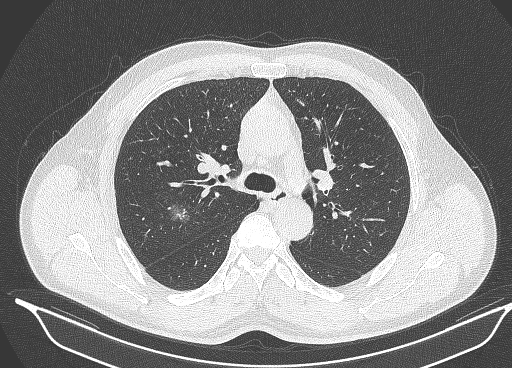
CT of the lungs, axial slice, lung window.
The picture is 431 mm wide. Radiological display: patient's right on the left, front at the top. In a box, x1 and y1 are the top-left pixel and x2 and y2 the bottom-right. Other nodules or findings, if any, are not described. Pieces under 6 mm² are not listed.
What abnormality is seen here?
This slice shows a nodule within the right lung, with aerated lung around it, about 19 by 17 mm. Suspicious for primary lung cancer.
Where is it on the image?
It lies within x1=170 y1=204 x2=189 y2=224.